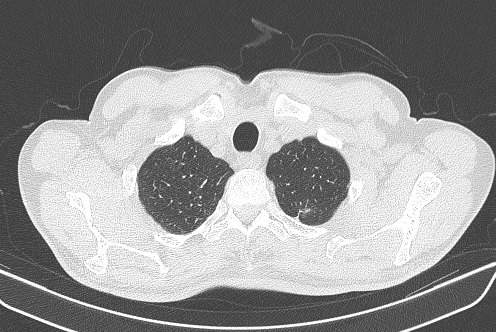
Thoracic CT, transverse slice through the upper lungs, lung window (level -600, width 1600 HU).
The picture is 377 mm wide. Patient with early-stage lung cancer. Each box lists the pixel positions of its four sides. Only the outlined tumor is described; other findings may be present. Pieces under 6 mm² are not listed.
{"findings": "This slice shows a nodule within the upper left lung, with aerated lung around it, about 9 x 8 mm. This slice lies near the upper end of the tumor.", "position": "left=299, top=207, right=310, bottom=217."}